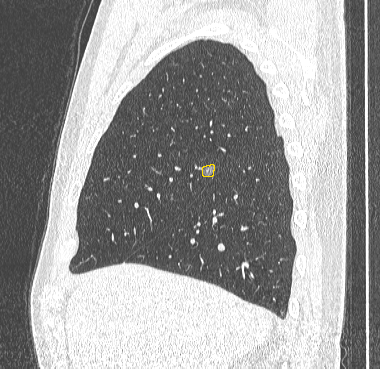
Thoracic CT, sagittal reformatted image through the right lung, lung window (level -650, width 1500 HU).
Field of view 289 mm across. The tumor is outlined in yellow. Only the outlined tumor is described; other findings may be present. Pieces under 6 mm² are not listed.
FINDINGS: Nodule within the mid right lung, with aerated lung around it, about 10 x 9 mm in this plane.
Conclusion: Primary lung cancer should be considered.